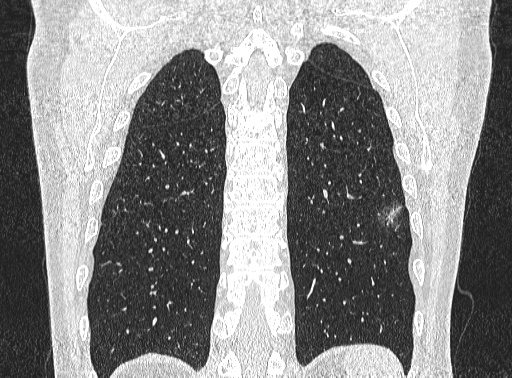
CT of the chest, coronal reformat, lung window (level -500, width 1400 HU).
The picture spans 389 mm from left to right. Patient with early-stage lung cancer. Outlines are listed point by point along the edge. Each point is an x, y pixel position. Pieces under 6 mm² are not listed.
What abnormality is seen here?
A nodule is seen within the left lung, with aerated lung around it; it measures about 26 by 19 mm here. In keeping with the known early-stage lung cancer.
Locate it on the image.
Its edge follows (389, 203) (403, 203) (403, 208) (401, 209) (400, 212) (400, 225) (395, 230) (395, 232) (386, 231) (383, 227) (381, 227) (381, 224) (379, 221) (379, 216) (382, 215) (382, 209) (384, 209) (386, 205) (388, 205).